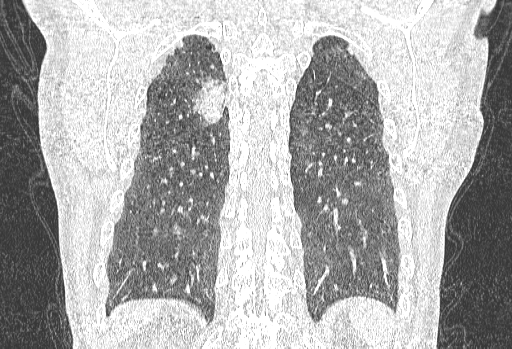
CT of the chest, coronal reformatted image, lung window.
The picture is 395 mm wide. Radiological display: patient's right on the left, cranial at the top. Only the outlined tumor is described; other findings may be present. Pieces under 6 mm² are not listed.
FINDINGS: There is a mass in the right lung, measuring about 35 x 24 mm on this plane. Only the margin of the tumor lies in this plane.